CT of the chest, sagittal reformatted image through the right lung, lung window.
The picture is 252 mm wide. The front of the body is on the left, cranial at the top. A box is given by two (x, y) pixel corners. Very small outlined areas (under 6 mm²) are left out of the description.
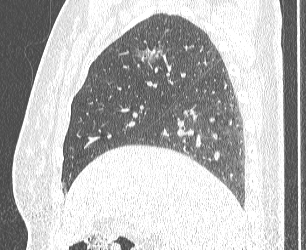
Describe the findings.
Nodule in the upper right lung, surrounded by aerated lung, about 25 by 22 mm in this plane. Primary lung cancer should be considered.
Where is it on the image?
Location on the image: (136, 42)-(163, 67).